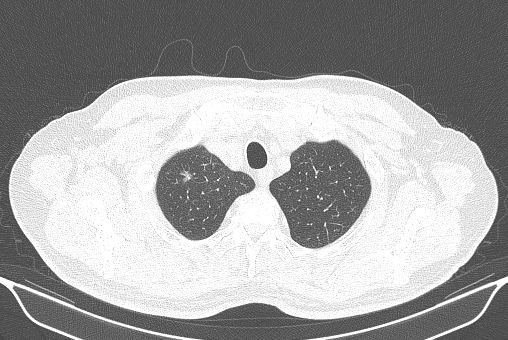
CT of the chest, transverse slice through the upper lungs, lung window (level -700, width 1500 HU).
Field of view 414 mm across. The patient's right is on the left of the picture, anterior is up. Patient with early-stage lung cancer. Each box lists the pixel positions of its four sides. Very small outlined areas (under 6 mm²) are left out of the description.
A nodule is seen within the upper right lung, with aerated lung around it; it measures about 1.1 x 1.0 cm here. Position: left=181, top=170, right=193, bottom=181. This is the known early-stage lung cancer.